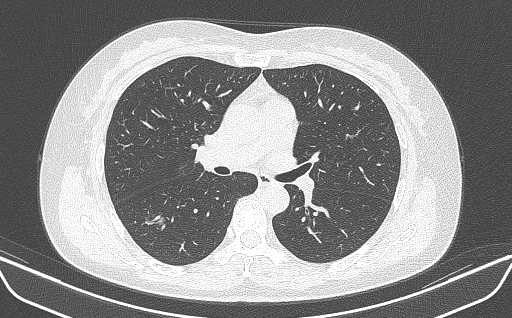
Thoracic CT, transverse slice through the mid lungs, lung window.
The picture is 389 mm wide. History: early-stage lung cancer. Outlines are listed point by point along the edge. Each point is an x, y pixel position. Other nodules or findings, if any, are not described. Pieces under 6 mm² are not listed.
There is a nodule within the mid right lung, with aerated lung around it, posteriorly, measuring about 18 x 12 mm on this slice. Outline: 155,213 161,216 164,222 163,225 157,227 149,224 147,226 143,226 141,224 143,220 147,220. This is the known early-stage lung cancer.